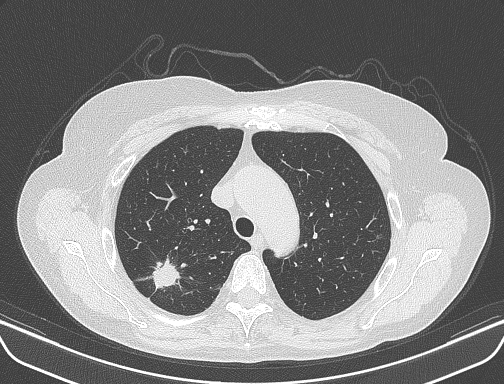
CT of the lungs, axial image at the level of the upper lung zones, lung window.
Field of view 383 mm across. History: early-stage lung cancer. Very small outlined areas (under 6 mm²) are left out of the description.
Findings: There is a solid nodule in the upper right lung, surrounded by aerated lung, posteriorly, measuring about 25 x 22 mm on this slice.
Summary: This is the known early-stage lung cancer.